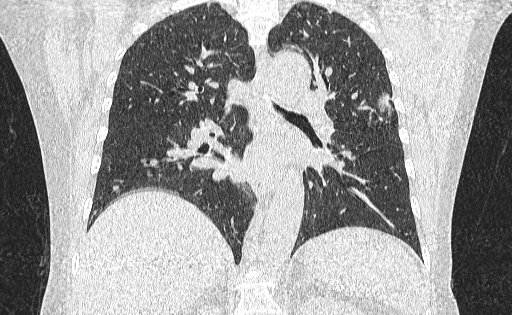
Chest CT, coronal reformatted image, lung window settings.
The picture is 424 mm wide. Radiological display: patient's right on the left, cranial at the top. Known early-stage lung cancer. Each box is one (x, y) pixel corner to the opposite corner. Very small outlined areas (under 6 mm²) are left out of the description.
{"findings": "This plane shows a solid nodule within the left lung, about 2.0 x 1.4 cm.", "position": "(378, 92) to (392, 115).", "impression": "In keeping with the known early-stage lung cancer."}